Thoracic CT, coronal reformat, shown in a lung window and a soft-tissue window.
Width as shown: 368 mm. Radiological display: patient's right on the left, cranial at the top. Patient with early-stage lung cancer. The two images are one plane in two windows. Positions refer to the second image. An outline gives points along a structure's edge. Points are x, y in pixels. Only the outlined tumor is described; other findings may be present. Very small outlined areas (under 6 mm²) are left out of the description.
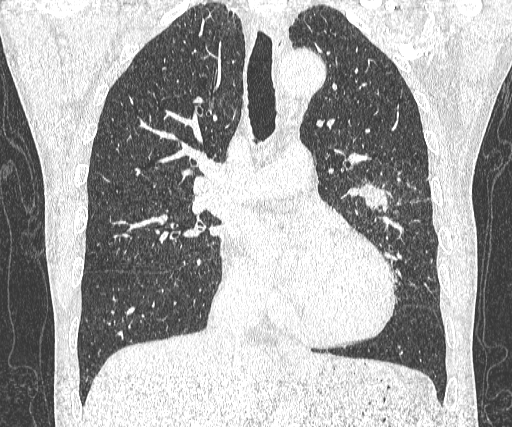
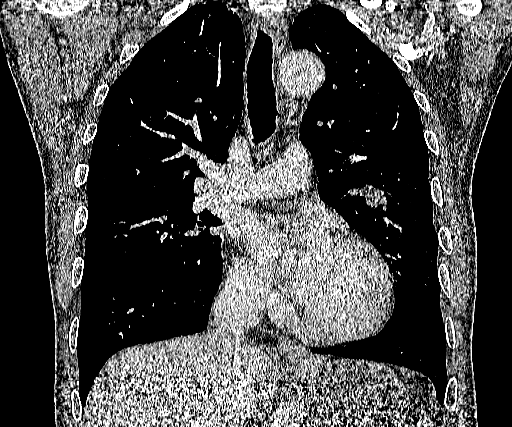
On this image: A lesion is seen within the mid left lung, with aerated lung around it; it measures about 3.0 x 1.9 cm here. Only the margin of the tumor lies in this plane. It has a median attenuation of about 10 HU. Outline: 364,179 369,179 371,183 375,186 376,185 381,186 383,195 387,198 386,210 383,210 380,204 367,206 367,202 364,198 360,197 359,194 358,195 352,194 351,191 353,192 363,187.